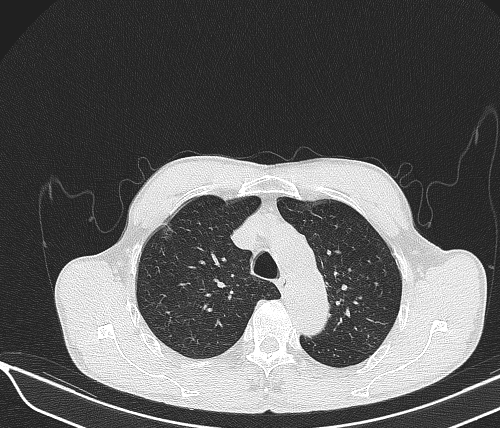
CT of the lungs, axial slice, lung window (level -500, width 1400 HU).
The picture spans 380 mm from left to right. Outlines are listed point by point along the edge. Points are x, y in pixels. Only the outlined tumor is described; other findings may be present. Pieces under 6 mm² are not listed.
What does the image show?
This slice shows a ground-glass nodule in the upper right lung, surrounded by aerated lung, anteriorly, about 13 x 10 mm. Primary lung cancer should be considered.
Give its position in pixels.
Its edge follows 163,225 166,225 168,228 172,229 171,238 165,240 162,240 160,238 162,234 161,232.